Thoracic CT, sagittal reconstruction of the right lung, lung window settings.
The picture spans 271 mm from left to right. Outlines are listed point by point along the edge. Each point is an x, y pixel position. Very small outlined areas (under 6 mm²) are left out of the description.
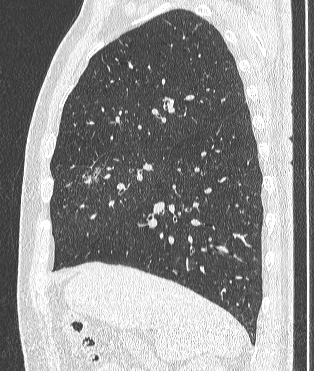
{"findings": "There is a pure ground-glass nodule within the mid right lung, with aerated lung around it, anteriorly, measuring about 19 by 16 mm on this plane.", "position": "Its edge follows (93, 163) (95, 164) (97, 163) (100, 166) (98, 182) (95, 184) (90, 183) (89, 181) (84, 179) (84, 173) (86, 169).", "impression": "Primary lung cancer should be considered."}